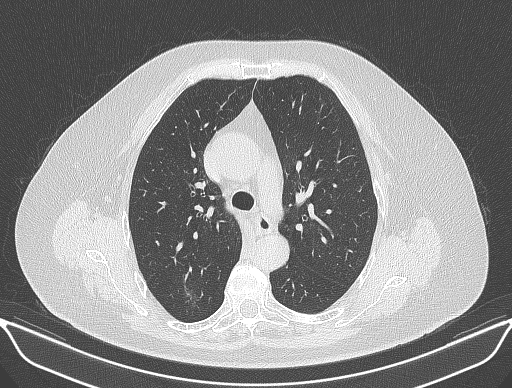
CT of the chest, series of 6 axial images, cranial to caudal, lung window (level -600, width 1600 HU).
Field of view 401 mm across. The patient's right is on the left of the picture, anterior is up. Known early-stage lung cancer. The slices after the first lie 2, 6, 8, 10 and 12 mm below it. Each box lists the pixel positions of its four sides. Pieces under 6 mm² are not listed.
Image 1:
A nodule is seen within the right lung, with aerated lung around it, toward the back; it measures about 15 x 10 mm here. Its bounding box is left=184, top=287, right=200, bottom=303.
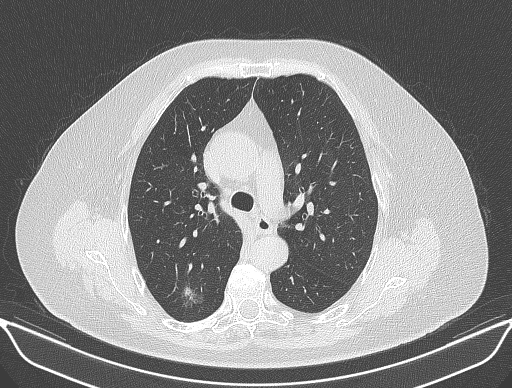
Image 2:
The nodule measures about 1.8 x 1.2 cm here. Location on the image: left=180, top=286, right=201, bottom=304.
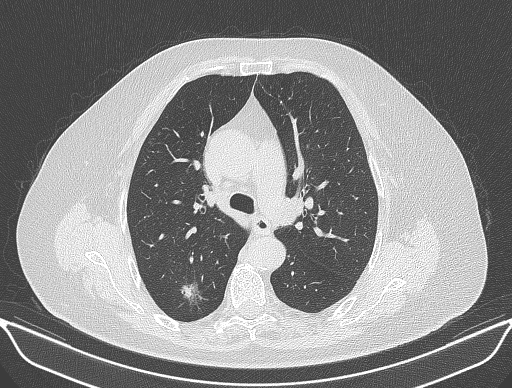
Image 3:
It measures about 20 x 18 mm on this slice. Its bounding box is left=180, top=283, right=201, bottom=304.
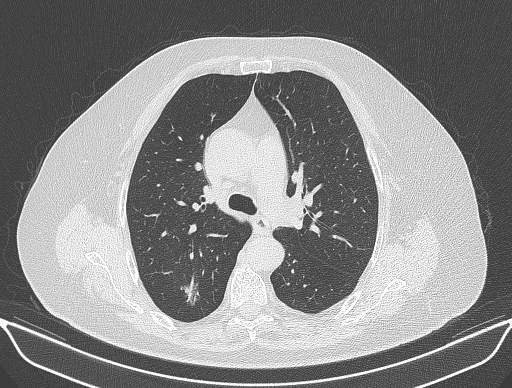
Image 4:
Nodule within the mid right lung, with aerated lung around it, toward the back, about 18 x 16 mm in this plane. It lies within left=181, top=283, right=200, bottom=303.
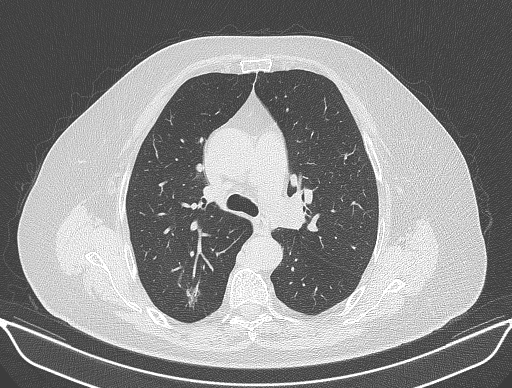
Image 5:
The nodule measures about 1.6 x 1.3 cm here. Position: left=184, top=285, right=199, bottom=303.
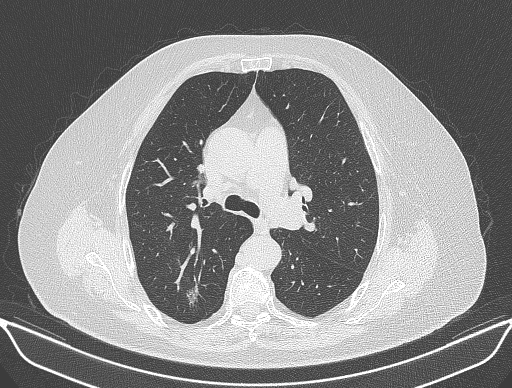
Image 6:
The nodule measures about 17 x 12 mm here. Location on the image: left=186, top=284, right=200, bottom=304.
IMPRESSION: Nodule measuring 20 by 18 mm on its widest slice and 18 mm from top to bottom, volume about 2.4 mL. This is the known early-stage lung cancer.